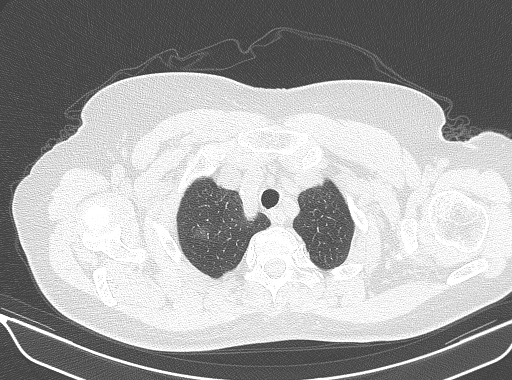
CT of the chest, axial image, lung window (level -650, width 1500 HU).
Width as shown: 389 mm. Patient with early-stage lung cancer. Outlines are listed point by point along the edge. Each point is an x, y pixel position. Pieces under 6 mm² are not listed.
Description: A nodule is seen within the upper right lung, with aerated lung around it; it measures about 14 x 14 mm here. Outline: 197,223 200,225 205,226 207,225 209,227 207,231 208,235 202,240 200,240 197,236 195,237 194,236 195,225.
Conclusion: This is the known early-stage lung cancer.